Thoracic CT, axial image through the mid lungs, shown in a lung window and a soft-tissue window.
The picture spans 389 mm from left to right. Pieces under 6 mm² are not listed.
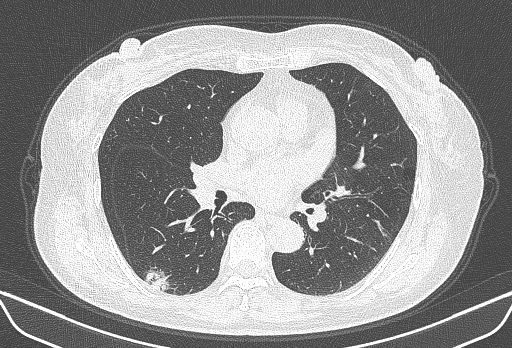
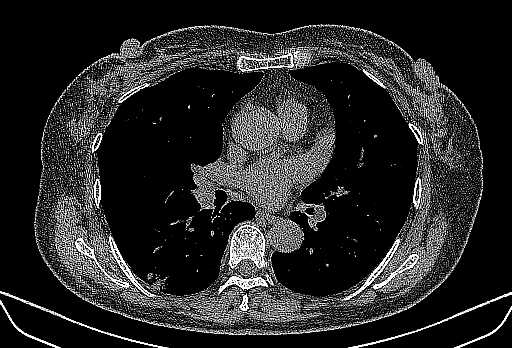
Findings: This slice shows a nodule within the mid right lung, toward the back, about 20 by 14 mm.
Impression: Primary lung cancer should be considered.